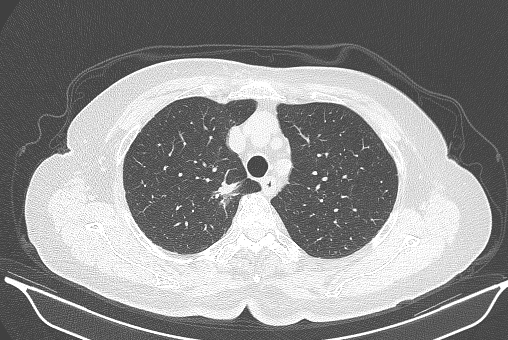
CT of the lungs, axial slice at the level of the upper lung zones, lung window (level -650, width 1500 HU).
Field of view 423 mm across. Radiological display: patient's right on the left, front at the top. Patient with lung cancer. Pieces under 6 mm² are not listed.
On this image: Lesion within the upper right lung, about 29 x 19 mm in this plane.
Impression: In keeping with the known lung cancer.